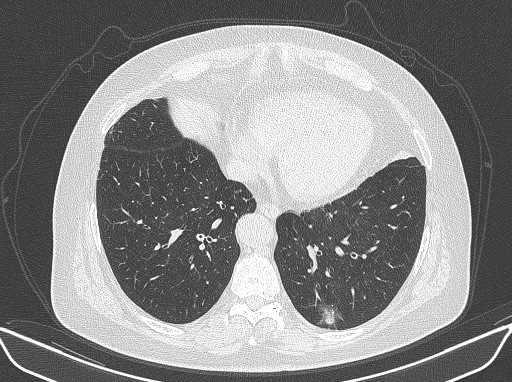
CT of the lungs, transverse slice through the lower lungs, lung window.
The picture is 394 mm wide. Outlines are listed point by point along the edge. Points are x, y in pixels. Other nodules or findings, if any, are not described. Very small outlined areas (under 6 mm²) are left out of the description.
A nodule is seen in the lower left lung, surrounded by aerated lung, toward the back; it measures about 20 by 18 mm here. Its edge follows (330, 304) (332, 304) (338, 310) (337, 312) (341, 315) (340, 317) (341, 322) (336, 325) (333, 325) (331, 323) (328, 325) (325, 325) (319, 322) (320, 318) (318, 316) (318, 312) (320, 311) (320, 308) (326, 307). Concerning for primary lung cancer.